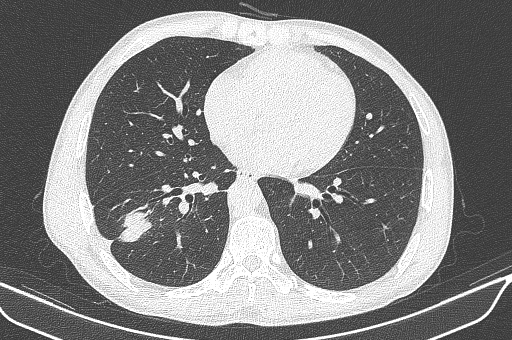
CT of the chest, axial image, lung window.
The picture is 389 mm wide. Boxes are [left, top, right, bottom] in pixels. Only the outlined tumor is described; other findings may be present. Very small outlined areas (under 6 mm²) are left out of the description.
Description: This slice shows a lesion in the right lung, surrounded by aerated lung, posteriorly, about 28 x 22 mm. It lies within [119, 211, 152, 241].
IMPRESSION: Primary lung cancer should be considered.